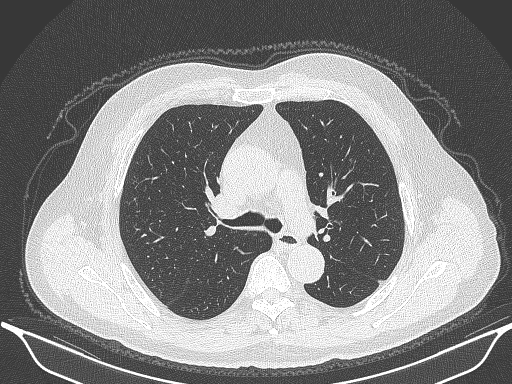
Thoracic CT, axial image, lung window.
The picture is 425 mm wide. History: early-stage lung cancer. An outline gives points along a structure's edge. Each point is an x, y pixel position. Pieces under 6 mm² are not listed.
A nodule is seen within the left lung, with aerated lung around it, toward the front; it measures about 6 by 6 mm here. This slice lies near the upper end of the tumor. Its edge follows (350, 158) (353, 159) (354, 161) (353, 164) (349, 164) (348, 161).